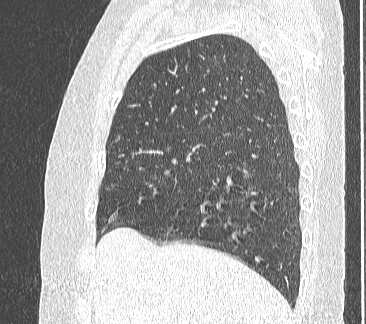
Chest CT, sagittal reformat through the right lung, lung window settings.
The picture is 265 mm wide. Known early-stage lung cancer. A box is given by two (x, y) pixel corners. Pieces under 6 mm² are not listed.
Description: There is a pure ground-glass nodule in the upper right lung, surrounded by aerated lung, measuring about 1.2 x 1.1 cm on this plane. Location on the image: (207, 55)-(221, 68).
Summary: In keeping with the known early-stage lung cancer.